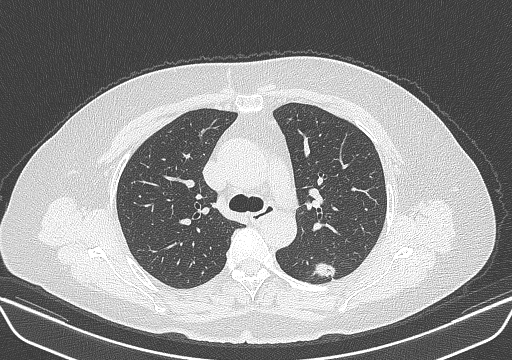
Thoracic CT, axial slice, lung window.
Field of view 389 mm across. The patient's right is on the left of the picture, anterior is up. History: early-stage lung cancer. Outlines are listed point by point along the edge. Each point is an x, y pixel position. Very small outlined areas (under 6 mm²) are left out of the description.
A nodule is seen within the upper left lung, with aerated lung around it, posteriorly; it measures about 20 by 15 mm here. Its outline runs through 319,262 322,262 326,265 328,264 332,268 335,269 336,267 335,269 336,272 334,273 332,277 329,278 325,277 323,279 319,279 317,277 314,278 312,276 315,270 315,267. In keeping with the known early-stage lung cancer.